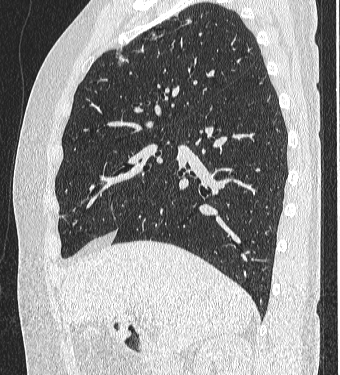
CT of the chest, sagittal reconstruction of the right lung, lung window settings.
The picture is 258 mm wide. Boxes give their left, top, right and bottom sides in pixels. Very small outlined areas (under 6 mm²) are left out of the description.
Description: A nodule is seen within the upper right lung, with aerated lung around it, anteriorly; it measures about 15 x 9 mm here. This plane passes near the tumor's edge. Its bounding box is left=117, top=49, right=127, bottom=67.